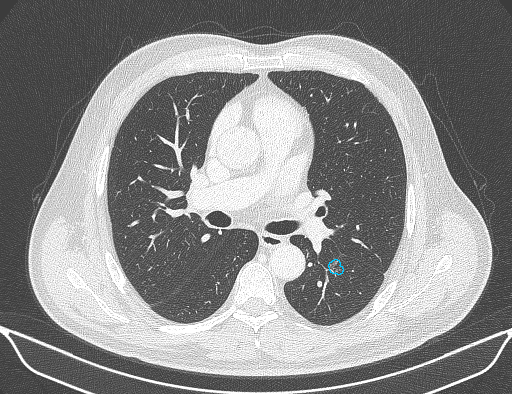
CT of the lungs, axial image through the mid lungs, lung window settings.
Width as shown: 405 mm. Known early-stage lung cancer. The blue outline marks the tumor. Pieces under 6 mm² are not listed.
On this image: Nodule within the mid left lung, with aerated lung around it, posteriorly, about 12 by 10 mm in this plane.
Summary: This is the known early-stage lung cancer.